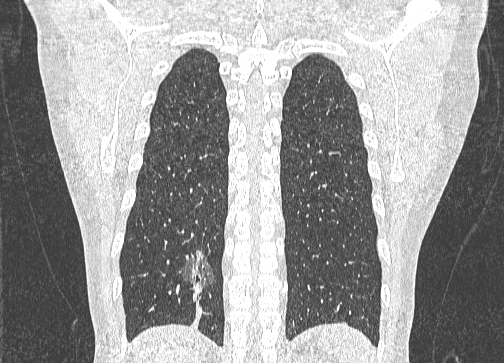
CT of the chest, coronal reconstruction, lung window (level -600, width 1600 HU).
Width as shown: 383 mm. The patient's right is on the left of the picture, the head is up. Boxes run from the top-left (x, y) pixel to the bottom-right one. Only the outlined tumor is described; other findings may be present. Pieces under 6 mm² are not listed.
Description: A nodule is seen in the lower right lung; it measures about 32 x 27 mm here. It lies within (180, 250) to (214, 291).
Conclusion: Primary lung cancer should be considered.